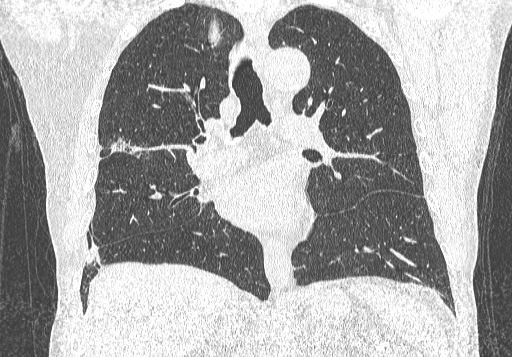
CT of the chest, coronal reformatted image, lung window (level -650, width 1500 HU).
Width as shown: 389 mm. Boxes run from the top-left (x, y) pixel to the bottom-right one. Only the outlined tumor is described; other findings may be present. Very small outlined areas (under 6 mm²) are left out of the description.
This plane shows a mass in the mid right lung, surrounded by aerated lung, about 30 by 18 mm. Position: (104, 138) to (142, 157). Suspicious for primary lung cancer.